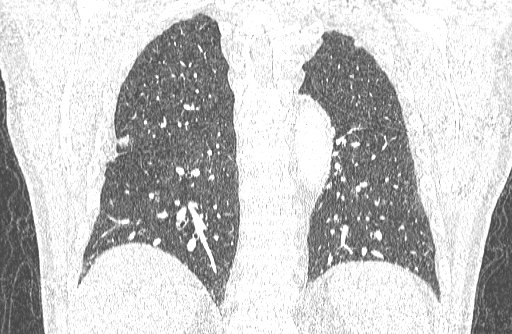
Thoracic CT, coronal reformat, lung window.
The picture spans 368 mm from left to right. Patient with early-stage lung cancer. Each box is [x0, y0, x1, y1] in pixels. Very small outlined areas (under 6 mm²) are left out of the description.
Description: Nodule within the mid right lung, about 12 by 11 mm in this plane. This plane passes near the tumor's edge. Its bounding box is [119, 135, 131, 146].